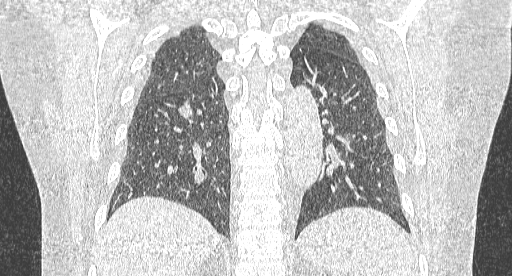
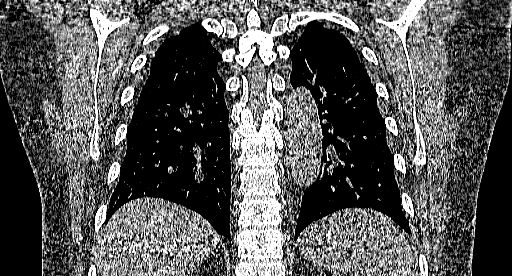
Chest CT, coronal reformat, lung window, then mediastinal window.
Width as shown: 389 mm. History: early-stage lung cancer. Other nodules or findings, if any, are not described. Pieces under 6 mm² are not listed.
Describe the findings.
There is a solid nodule within the mid right lung, with aerated lung around it, measuring about 17 by 14 mm on this plane. This is the known early-stage lung cancer.